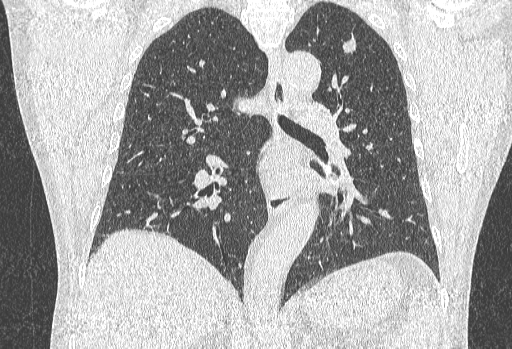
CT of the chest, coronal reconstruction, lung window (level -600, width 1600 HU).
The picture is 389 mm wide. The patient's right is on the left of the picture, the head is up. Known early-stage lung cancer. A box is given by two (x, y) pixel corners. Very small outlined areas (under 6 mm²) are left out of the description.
A solid nodule is seen within the upper left lung, with aerated lung around it; it measures about 15 by 11 mm here. Position: (343, 38)-(356, 56). In keeping with the known early-stage lung cancer.